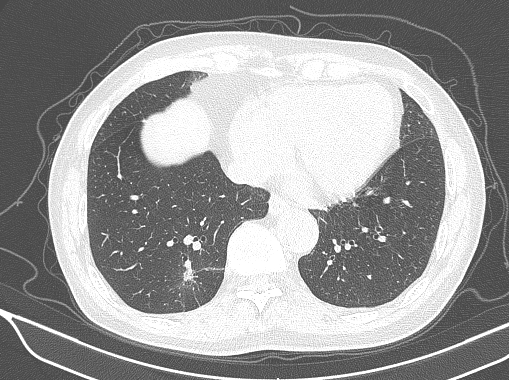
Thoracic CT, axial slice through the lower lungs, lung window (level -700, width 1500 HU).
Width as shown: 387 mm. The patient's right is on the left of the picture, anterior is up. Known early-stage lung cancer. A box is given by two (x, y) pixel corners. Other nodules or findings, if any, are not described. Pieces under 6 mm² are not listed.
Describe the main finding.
A nodule is seen within the lower right lung, with aerated lung around it, toward the back; it measures about 1.4 x 1.1 cm here. This slice lies near the upper end of the tumor.
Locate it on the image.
Location on the image: (183, 267)-(195, 283).